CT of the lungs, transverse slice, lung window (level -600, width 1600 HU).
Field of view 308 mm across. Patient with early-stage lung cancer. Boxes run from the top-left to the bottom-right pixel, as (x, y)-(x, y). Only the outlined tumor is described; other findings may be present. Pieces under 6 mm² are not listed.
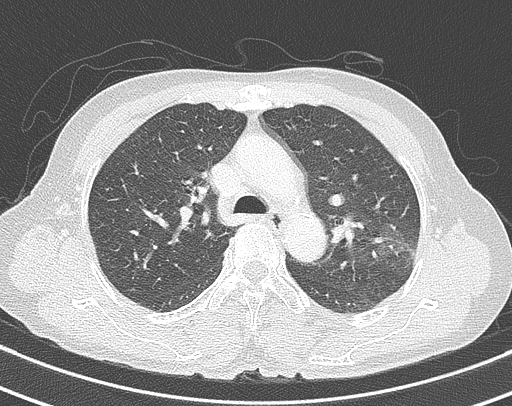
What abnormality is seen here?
A lesion is seen within the upper left lung, with aerated lung around it; it measures about 24 x 19 mm here. This is the known early-stage lung cancer.
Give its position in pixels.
It lies within (369, 228)-(404, 259).